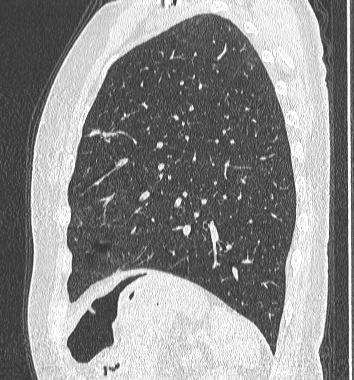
CT of the lungs, sagittal reconstruction of the left lung, lung window settings.
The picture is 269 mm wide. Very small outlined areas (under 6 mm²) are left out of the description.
- Findings: This plane shows a nodule in the mid left lung, surrounded by aerated lung, toward the front, about 15 by 11 mm.
- Impression: Primary lung cancer should be considered.